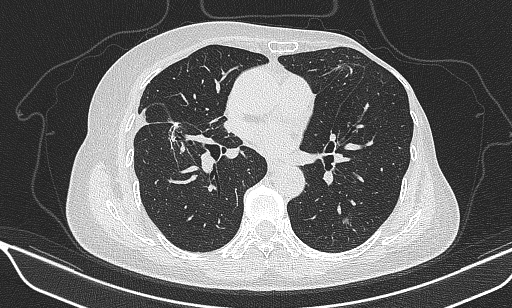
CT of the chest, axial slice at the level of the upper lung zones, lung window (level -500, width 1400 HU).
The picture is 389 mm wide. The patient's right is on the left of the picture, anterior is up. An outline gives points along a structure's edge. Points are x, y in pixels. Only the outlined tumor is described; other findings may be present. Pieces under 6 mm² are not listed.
Findings: There is a nodule in the upper left lung, surrounded by aerated lung, posteriorly, measuring about 9 by 8 mm on this slice. The tumor is larger on the slices below. Outline: 349,215 352,217 351,219 353,221 352,225 349,225 343,222 343,219.